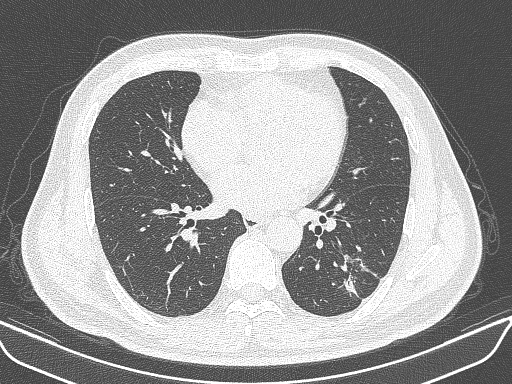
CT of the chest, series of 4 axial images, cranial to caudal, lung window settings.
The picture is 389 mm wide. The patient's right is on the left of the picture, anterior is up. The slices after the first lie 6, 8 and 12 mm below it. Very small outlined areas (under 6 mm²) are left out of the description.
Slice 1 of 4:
This slice shows a nodule within the left lung, with aerated lung around it, posteriorly, about 16 x 10 mm. This slice lies near the upper end of the tumor.
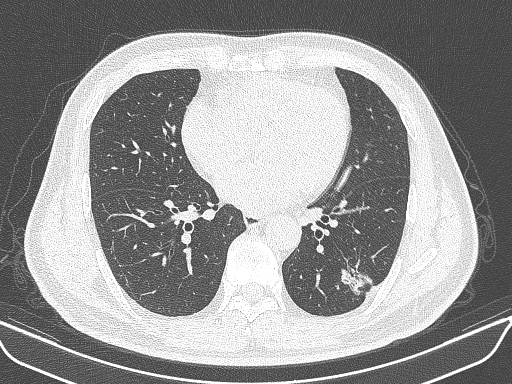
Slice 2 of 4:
Nodule in the left lung, posteriorly, about 28 by 20 mm in this plane.
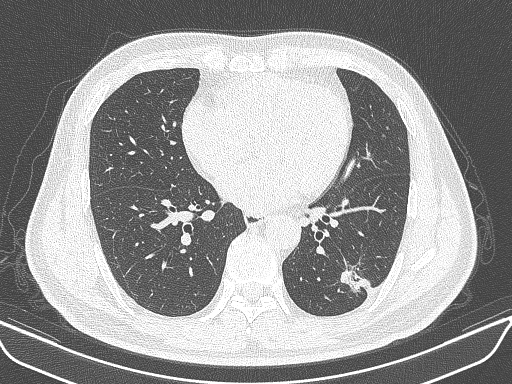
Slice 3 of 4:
A nodule is seen in the left lung, surrounded by aerated lung, posteriorly; it measures about 28 by 17 mm here.
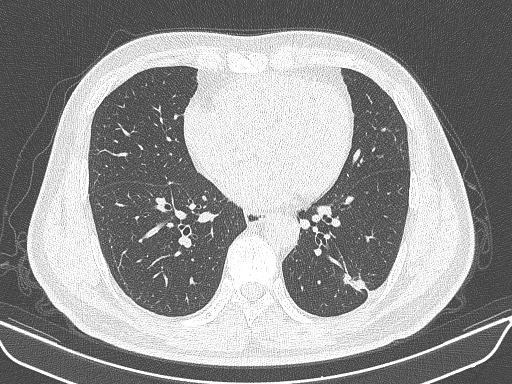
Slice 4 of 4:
At this level it is about 22 x 13 mm.
Impression: The nodule measures 28 by 20 mm at its widest and spans 19 mm craniocaudally. Concerning for primary lung cancer.